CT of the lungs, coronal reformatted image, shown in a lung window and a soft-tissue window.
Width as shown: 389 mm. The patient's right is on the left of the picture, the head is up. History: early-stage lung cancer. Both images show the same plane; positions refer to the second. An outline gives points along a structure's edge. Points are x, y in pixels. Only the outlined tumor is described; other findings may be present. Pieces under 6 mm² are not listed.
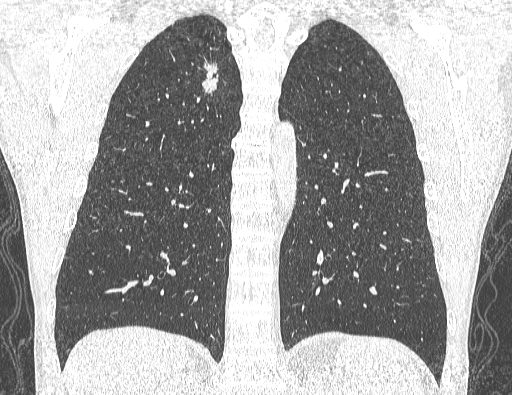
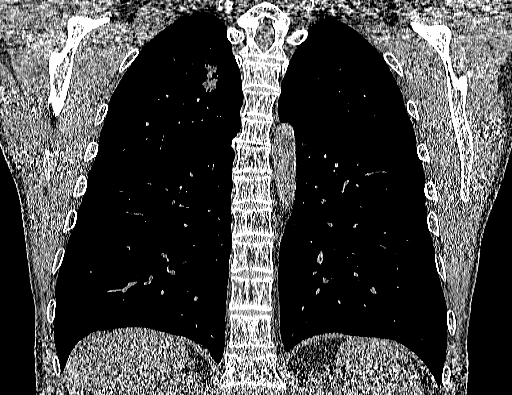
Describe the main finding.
This plane shows a solid nodule within the upper right lung, with aerated lung around it, about 27 x 12 mm. This is the known early-stage lung cancer.
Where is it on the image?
Outline: 207,61 210,61 212,63 217,63 218,71 216,88 210,95 208,94 206,95 205,90 202,87 202,82 206,78 205,66.